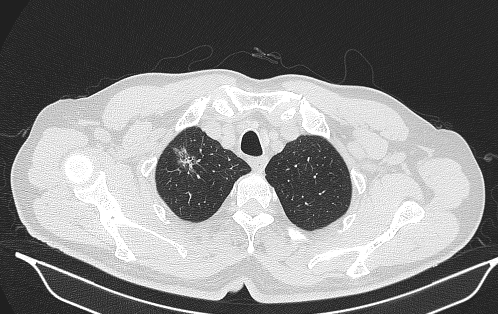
Chest CT, axial image at the level of the upper lung zones, lung window (level -500, width 1400 HU).
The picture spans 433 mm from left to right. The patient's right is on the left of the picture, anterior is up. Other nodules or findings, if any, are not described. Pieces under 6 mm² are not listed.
- Findings: A nodule is seen in the upper right lung, surrounded by aerated lung, anteriorly; it measures about 25 by 16 mm here.
- Impression: Suspicious for primary lung cancer.